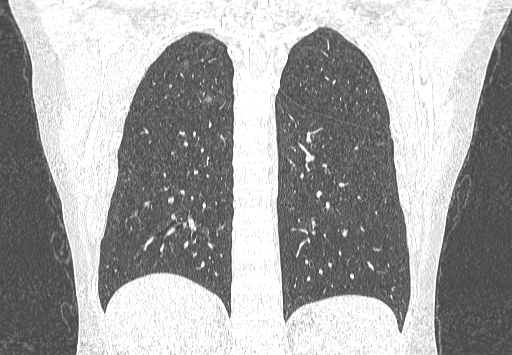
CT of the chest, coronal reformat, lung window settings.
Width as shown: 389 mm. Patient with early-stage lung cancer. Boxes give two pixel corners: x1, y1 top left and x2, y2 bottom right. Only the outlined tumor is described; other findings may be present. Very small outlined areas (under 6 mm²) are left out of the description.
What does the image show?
Nodule within the right lung, with aerated lung around it, about 9 by 8 mm in this plane. Only the margin of the tumor lies in this plane.
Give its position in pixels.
Position: x1=204 y1=96 x2=211 y2=106.